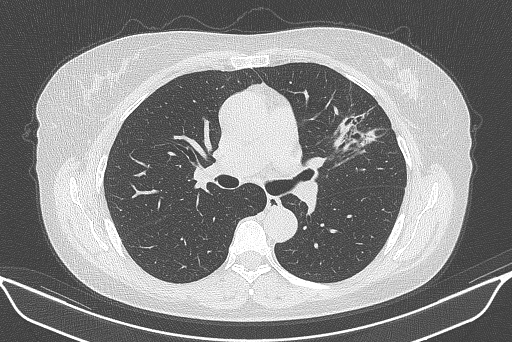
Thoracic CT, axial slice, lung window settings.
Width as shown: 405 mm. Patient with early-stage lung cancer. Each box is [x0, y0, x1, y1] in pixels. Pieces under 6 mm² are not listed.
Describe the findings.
Mass in the mid left lung, surrounded by aerated lung, about 3.2 x 3.0 cm in this plane. In keeping with the known early-stage lung cancer.
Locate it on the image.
Position: [333, 114, 370, 146].